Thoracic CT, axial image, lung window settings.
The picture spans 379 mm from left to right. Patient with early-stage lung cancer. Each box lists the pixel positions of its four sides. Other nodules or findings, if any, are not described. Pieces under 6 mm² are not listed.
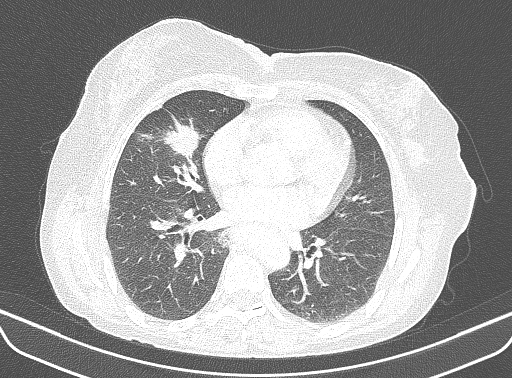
- Findings: This slice shows a solid lesion within the mid right lung, with aerated lung around it, anteriorly, about 30 by 25 mm.
- Position: Its bounding box is left=162, top=125, right=200, bottom=158.
- Impression: This is the known early-stage lung cancer.